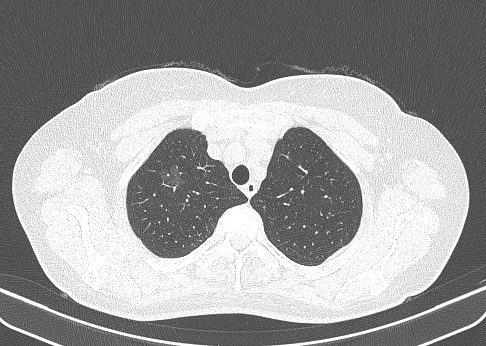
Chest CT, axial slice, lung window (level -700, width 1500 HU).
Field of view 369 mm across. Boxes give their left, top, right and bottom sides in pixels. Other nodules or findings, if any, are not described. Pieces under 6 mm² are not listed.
A lesion is seen in the upper right lung, surrounded by aerated lung; it measures about 19 x 18 mm here. Its bounding box is left=162, top=165, right=183, bottom=187. Suspicious for primary lung cancer.